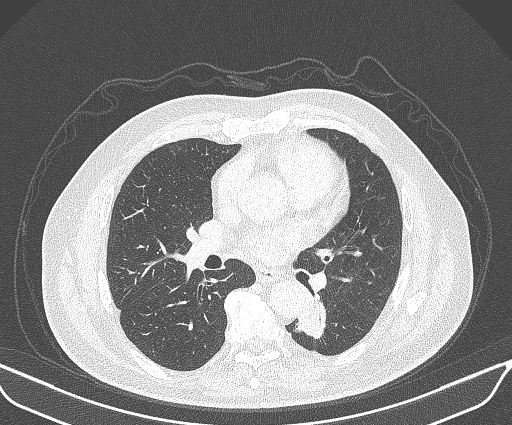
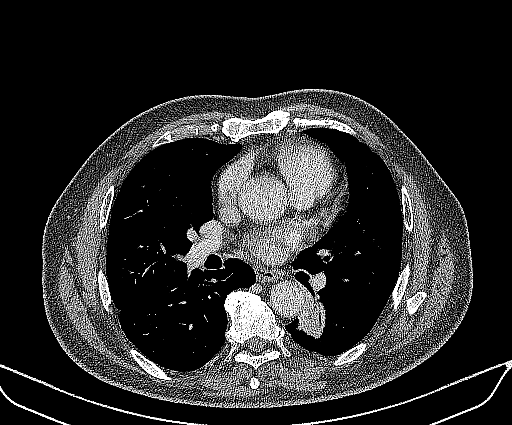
Chest CT, transverse slice through the mid lungs, shown in a lung window and a soft-tissue window.
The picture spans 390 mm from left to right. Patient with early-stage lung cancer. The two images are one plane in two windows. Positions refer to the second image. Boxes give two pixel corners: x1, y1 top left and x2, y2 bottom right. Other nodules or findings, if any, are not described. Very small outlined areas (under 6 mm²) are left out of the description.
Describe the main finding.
A solid mass is seen in the mid left lung, posteriorly; it measures about 35 x 24 mm here. In keeping with the known early-stage lung cancer.
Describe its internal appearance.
It has a median density of about 75 HU.
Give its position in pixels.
Its bounding box is x1=295 y1=294 x2=325 y2=337.